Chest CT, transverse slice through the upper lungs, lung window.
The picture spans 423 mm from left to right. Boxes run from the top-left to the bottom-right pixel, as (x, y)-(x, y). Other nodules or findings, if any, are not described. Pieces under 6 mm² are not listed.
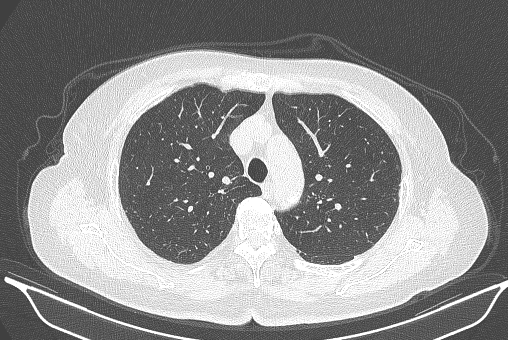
Description: A lesion is seen within the upper right lung; it measures about 8 by 8 mm here. This slice lies near the lower end of the tumor. Location on the image: (222, 176)-(230, 184).